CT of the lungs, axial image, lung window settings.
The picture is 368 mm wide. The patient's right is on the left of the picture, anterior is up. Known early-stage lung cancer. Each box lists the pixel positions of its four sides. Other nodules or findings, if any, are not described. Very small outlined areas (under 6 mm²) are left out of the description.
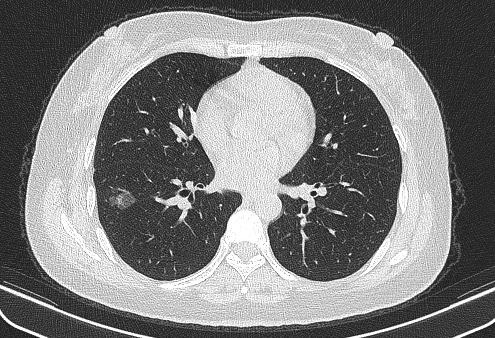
On this image: Nodule within the right lung, with aerated lung around it, about 22 by 15 mm in this plane. Its bounding box is left=108, top=187, right=136, bottom=209.
Conclusion: In keeping with the known early-stage lung cancer.